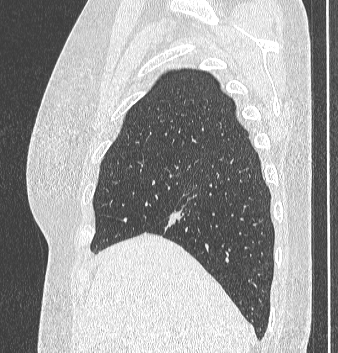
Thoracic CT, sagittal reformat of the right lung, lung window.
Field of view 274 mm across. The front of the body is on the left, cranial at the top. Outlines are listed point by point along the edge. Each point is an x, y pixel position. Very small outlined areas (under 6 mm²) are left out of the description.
Findings: Nodule within the lower right lung, with aerated lung around it, about 15 x 10 mm in this plane. Its outline runs through (171, 211) (182, 211) (183, 212) (183, 215) (174, 224) (171, 224) (169, 221) (169, 216).
Conclusion: Suspicious for primary lung cancer.